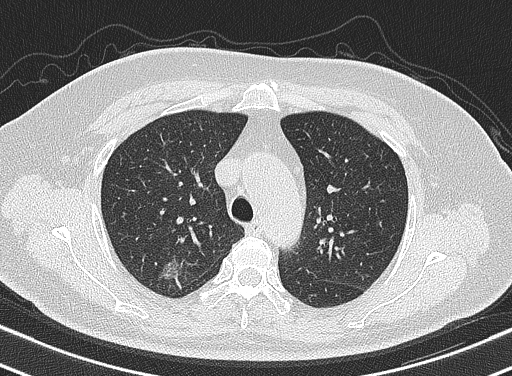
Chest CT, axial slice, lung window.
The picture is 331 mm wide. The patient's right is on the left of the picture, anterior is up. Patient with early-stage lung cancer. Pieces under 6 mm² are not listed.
Description: There is a nodule within the right lung, with aerated lung around it, posteriorly, measuring about 2.0 x 1.6 cm on this slice.
IMPRESSION: This is the known early-stage lung cancer.